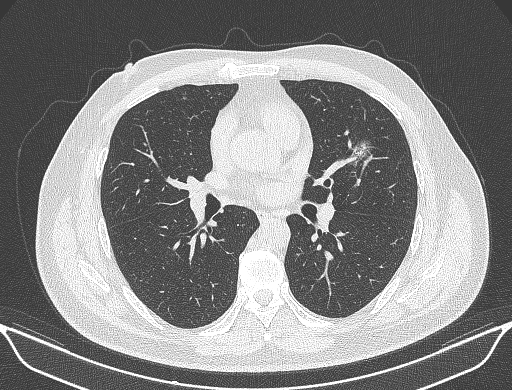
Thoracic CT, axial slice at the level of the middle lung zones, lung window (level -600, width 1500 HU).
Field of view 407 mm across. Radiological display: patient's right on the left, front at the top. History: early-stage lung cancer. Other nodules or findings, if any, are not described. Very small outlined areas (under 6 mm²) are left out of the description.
Findings: A nodule is seen within the mid left lung, with aerated lung around it, toward the front; it measures about 25 by 19 mm here.
IMPRESSION: This is the known early-stage lung cancer.